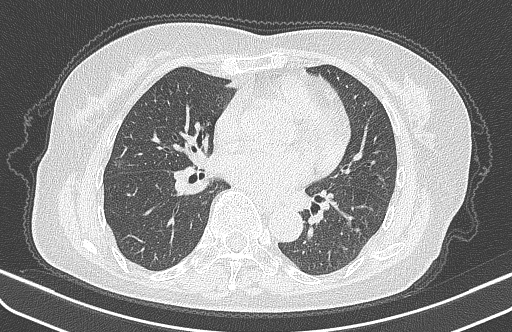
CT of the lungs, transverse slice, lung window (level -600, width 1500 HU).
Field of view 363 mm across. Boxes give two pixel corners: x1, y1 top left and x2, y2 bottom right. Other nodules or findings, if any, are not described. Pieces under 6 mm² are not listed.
- Findings: There is a nodule within the right lung, with aerated lung around it, measuring about 8 by 6 mm on this slice. The tumor is larger on the slices above.
- Position: Its bounding box is x1=117 y1=163 x2=126 y2=172.